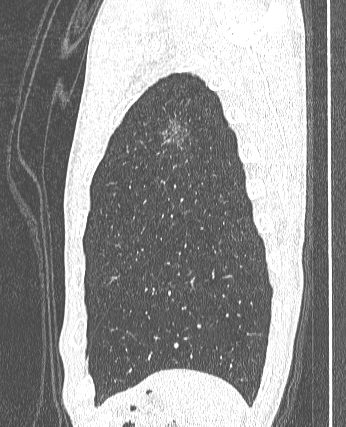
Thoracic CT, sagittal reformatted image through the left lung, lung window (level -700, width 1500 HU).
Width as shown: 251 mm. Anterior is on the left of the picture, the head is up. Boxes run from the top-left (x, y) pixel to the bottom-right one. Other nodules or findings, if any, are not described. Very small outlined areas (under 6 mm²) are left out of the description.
- Findings: A nodule is seen within the left lung, with aerated lung around it; it measures about 2.0 x 1.9 cm here.
- Position: (159, 125) to (185, 148).
- Impression: Concerning for primary lung cancer.